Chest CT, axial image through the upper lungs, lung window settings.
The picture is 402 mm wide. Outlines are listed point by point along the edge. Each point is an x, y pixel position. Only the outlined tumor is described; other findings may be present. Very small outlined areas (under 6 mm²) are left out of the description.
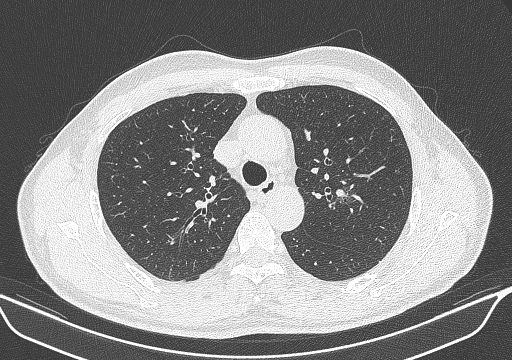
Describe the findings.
There is a lesion in the upper left lung, surrounded by aerated lung, measuring about 12 x 11 mm on this slice. This slice lies near the lower end of the tumor.
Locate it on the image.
Its edge follows 350,188 353,188 355,190 354,193 355,195 352,200 350,199 347,201 342,193.